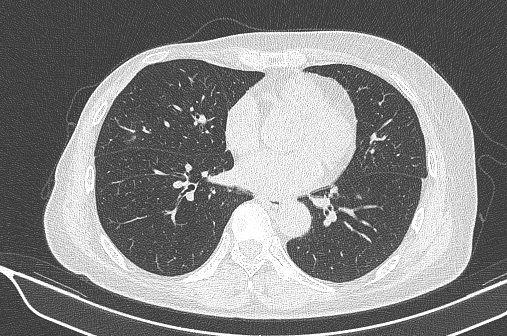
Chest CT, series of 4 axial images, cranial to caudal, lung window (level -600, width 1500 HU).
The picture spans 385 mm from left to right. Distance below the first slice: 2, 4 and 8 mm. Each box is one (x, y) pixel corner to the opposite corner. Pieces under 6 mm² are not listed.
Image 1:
A nodule is seen within the right lung, with aerated lung around it; it measures about 11 by 8 mm here. It lies within (125, 134) to (138, 143).
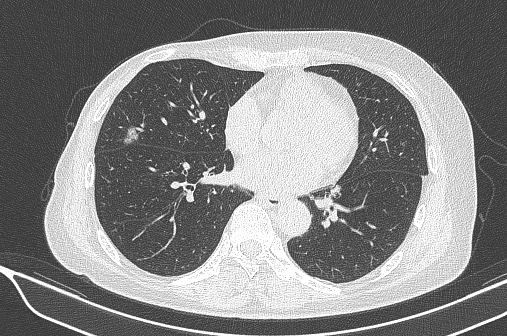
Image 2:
The nodule measures about 14 x 12 mm here. Its bounding box is (124, 126) to (139, 143).
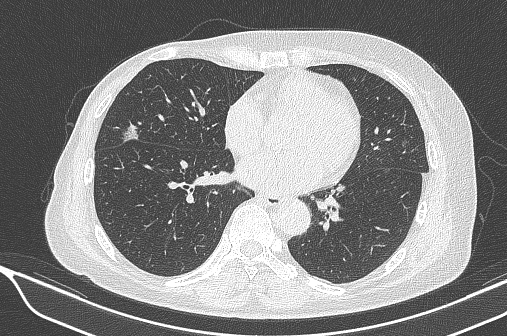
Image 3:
It measures about 14 by 14 mm on this slice. It lies within (122, 125) to (139, 141).
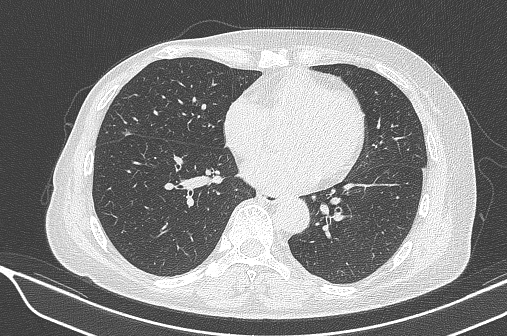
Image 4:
There is a nodule within the lower right lung, with aerated lung around it, measuring about 10 by 7 mm on this slice. Its bounding box is (122, 127) to (134, 136).
IMPRESSION: The nodule measures 14 x 14 mm at its widest and spans 11 mm craniocaudally. Suspicious for primary lung cancer.